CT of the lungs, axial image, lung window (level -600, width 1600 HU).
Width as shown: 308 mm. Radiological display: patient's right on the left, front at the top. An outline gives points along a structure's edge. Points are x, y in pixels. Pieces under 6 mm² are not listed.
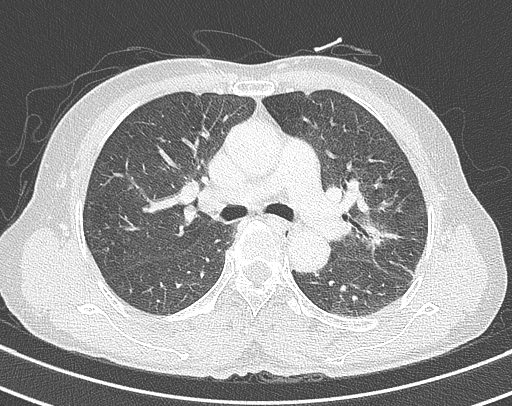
Findings: There is a lesion within the left lung, with aerated lung around it, measuring about 24 x 22 mm on this slice. Outline: 364,219 372,219 375,222 382,222 391,226 391,239 387,251 381,249 371,249 362,241 358,240 357,233 360,231 360,225.
Impression: Suspicious for primary lung cancer.